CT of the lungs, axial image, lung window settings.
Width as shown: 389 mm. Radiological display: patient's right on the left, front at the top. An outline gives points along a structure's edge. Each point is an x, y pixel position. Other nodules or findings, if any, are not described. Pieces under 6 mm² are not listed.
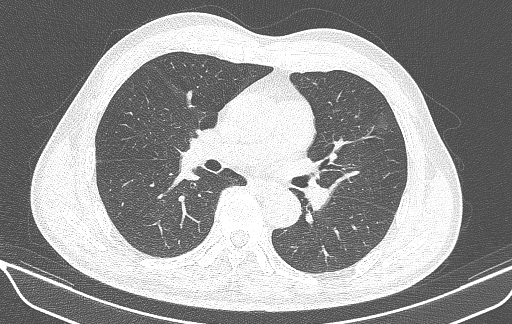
- Findings: This slice shows a nodule within the mid left lung, with aerated lung around it, about 14 x 12 mm. The tumor is larger on the slices below.
- Position: Its edge follows 381,112 385,114 383,117 388,124 388,126 383,130 381,128 376,128 374,126 374,124 379,121 381,117 379,114.